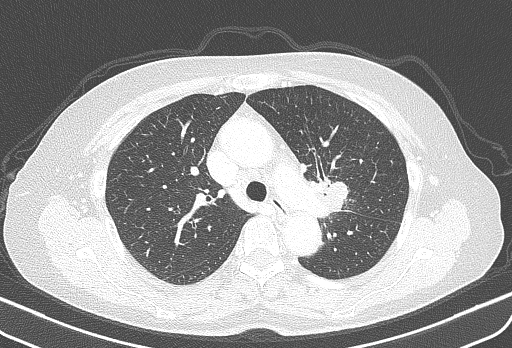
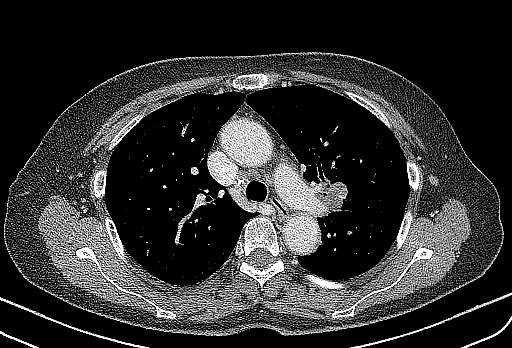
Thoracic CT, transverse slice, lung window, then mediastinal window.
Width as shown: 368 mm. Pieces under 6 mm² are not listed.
{"findings": "A solid mass is seen in the left lung; it measures about 3.2 x 2.4 cm here.", "appearance": "It has a median density of about 40 HU.", "impression": "Suspicious for primary lung cancer."}